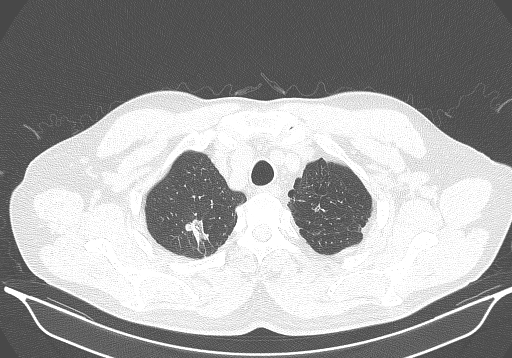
CT of the lungs, axial image through the upper lungs, lung window settings.
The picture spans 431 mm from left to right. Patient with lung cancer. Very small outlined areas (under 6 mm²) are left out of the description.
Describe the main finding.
Lesion in the upper right lung, surrounded by aerated lung, toward the back, about 2.6 x 2.0 cm in this plane. This is the known lung cancer.